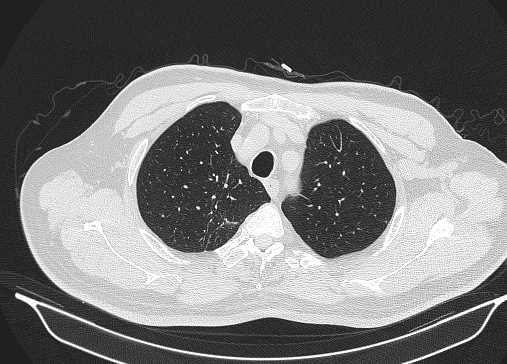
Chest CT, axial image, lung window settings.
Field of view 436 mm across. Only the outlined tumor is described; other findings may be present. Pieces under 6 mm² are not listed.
FINDINGS: Nodule within the upper right lung, toward the back, about 20 x 17 mm in this plane.
Summary: Suspicious for primary lung cancer.